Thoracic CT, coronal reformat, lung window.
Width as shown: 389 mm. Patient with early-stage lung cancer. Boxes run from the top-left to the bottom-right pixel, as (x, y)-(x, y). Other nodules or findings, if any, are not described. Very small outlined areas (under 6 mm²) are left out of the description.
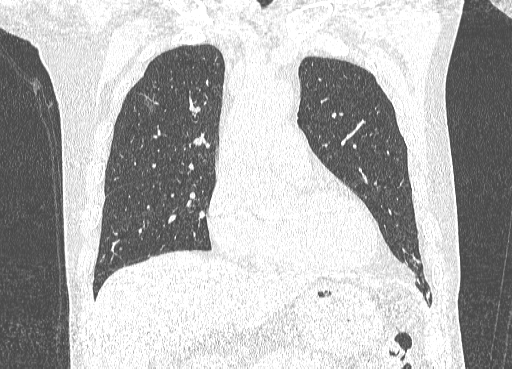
FINDINGS: There is a ground-glass nodule in the right lung, surrounded by aerated lung, measuring about 11 x 9 mm on this plane. Position: (144, 100)-(155, 112).
IMPRESSION: This is the known early-stage lung cancer.